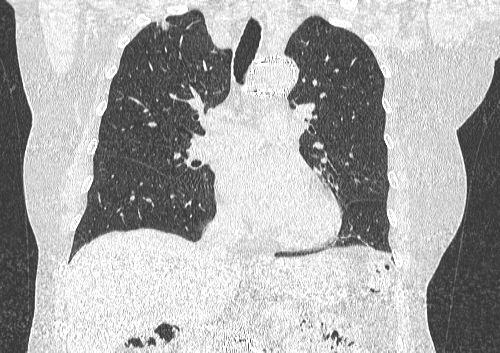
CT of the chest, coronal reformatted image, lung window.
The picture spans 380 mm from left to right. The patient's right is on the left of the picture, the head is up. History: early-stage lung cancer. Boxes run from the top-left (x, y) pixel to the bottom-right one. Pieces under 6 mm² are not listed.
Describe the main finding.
A nodule is seen within the upper right lung; it measures about 16 by 12 mm here. This is the known early-stage lung cancer.
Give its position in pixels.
Location on the image: (156, 18) to (171, 36).